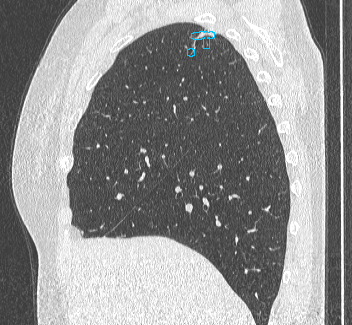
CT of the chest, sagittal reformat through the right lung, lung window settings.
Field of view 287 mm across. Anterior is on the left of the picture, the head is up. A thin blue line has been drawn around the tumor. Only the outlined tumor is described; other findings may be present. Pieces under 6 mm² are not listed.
The outlined tumor is cut in two separate parts on this plane. The tumor lies in the upper right lung. Part 1 measures about 18 by 14 mm. Part 2 measures about 6 by 6 mm. Concerning for primary lung cancer.